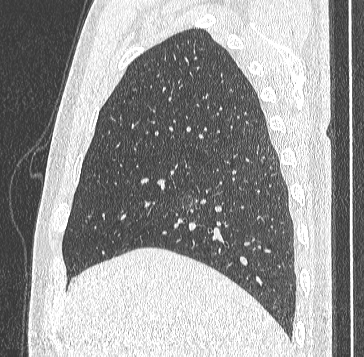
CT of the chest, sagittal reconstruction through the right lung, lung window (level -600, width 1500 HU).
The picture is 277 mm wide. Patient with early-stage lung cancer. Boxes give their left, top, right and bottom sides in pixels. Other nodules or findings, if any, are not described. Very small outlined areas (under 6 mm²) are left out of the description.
A nodule is seen within the right lung, with aerated lung around it; it measures about 10 x 8 mm here. Position: left=187, top=199, right=197, bottom=208. In keeping with the known early-stage lung cancer.